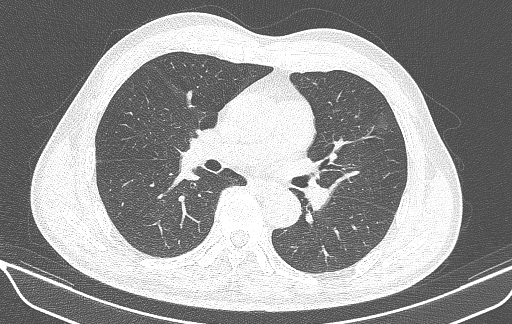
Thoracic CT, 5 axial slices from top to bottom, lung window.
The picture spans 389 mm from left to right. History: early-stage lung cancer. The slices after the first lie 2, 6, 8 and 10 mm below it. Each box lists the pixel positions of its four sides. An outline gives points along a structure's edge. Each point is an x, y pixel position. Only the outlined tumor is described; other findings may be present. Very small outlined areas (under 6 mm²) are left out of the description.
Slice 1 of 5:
A nodule is seen within the mid left lung, with aerated lung around it; it measures about 1.4 x 1.2 cm here. The tumor is larger on the slices below. Outline: (381, 112) (385, 114) (383, 117) (388, 124) (388, 126) (383, 130) (381, 128) (376, 128) (374, 126) (374, 124) (379, 121) (381, 117) (379, 114).
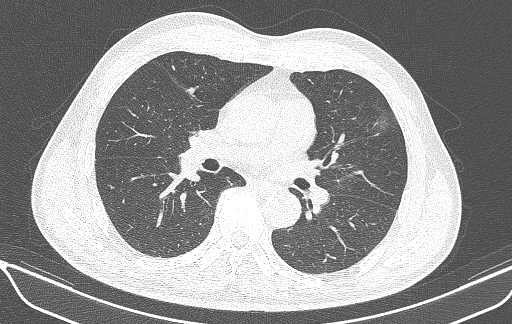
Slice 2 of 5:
It measures about 22 x 14 mm on this slice. Position: left=370, top=107, right=389, bottom=133.
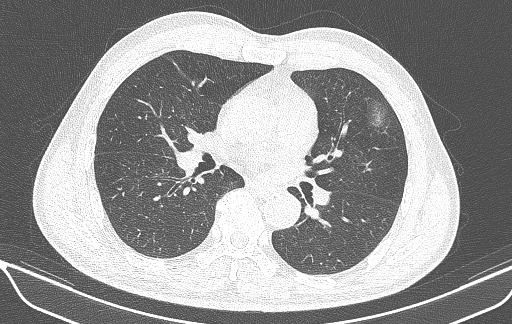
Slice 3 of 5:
It measures about 27 x 18 mm on this slice. It lies within left=368, top=101, right=389, bottom=135.
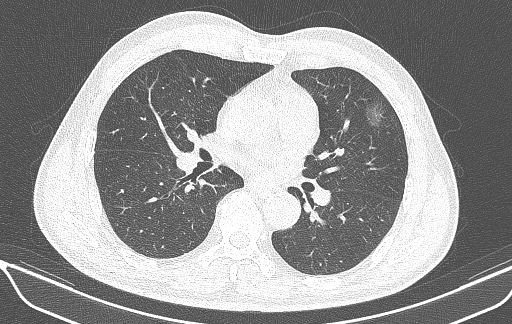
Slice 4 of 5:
At this level it is about 2.7 x 1.7 cm. Position: left=366, top=102, right=389, bottom=136.
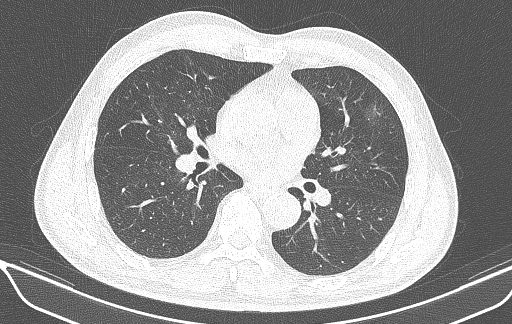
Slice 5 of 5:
It measures about 2.4 x 1.5 cm on this slice. Location on the image: left=367, top=103, right=390, bottom=132.
IMPRESSION: Nodule measuring 27 by 18 mm on its widest slice and 17 mm from top to bottom, volume about 3 mL. This is the known early-stage lung cancer.